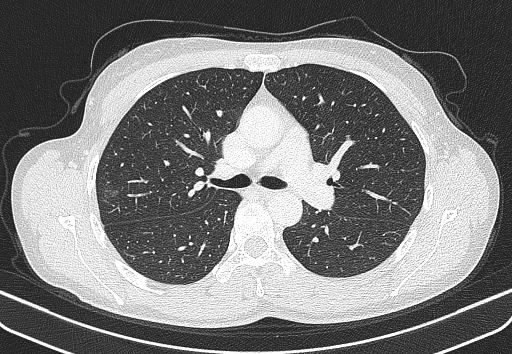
Thoracic CT, axial slice, lung window settings.
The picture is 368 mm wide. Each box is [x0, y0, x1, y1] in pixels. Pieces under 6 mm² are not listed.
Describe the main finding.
The outlined tumor is cut in two separate parts on this slice. The tumor lies in the right lung, surrounded by aerated lung. Part 1 measures about 14 x 8 mm. Part 2 measures about 4 x 4 mm. Concerning for primary lung cancer.
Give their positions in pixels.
Part 1. Its bounding box is [105, 184, 118, 198]. Part 2. Its bounding box is [112, 182, 115, 185].